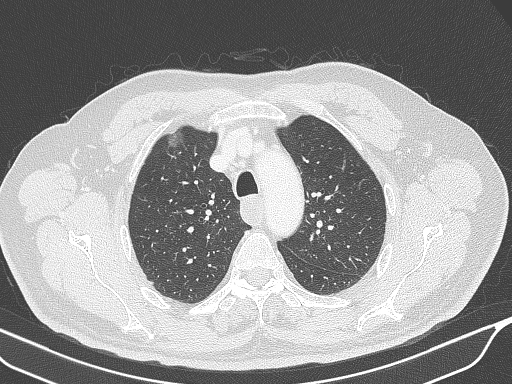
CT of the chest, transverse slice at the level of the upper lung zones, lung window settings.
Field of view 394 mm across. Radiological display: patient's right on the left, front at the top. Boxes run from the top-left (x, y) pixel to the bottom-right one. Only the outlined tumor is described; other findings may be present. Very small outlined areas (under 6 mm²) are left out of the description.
Description: A nodule is seen in the upper right lung, anteriorly; it measures about 15 by 13 mm here. Location on the image: (167, 130) to (185, 146).
Summary: Primary lung cancer should be considered.